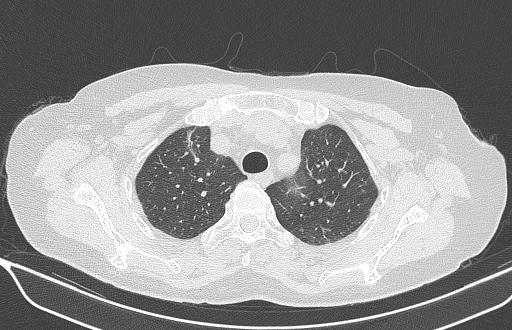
CT of the chest, 4 axial slices from top to bottom, lung window (level -600, width 1600 HU).
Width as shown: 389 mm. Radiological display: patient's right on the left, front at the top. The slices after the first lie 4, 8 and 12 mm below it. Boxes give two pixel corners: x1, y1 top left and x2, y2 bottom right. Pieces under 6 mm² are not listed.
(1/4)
This slice shows a nodule within the upper right lung, with aerated lung around it, toward the front, about 20 x 13 mm.
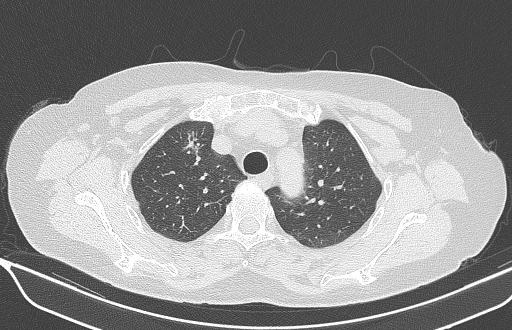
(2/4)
The nodule measures about 22 by 15 mm here.
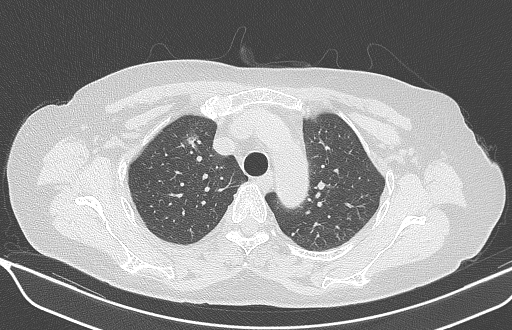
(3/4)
The nodule measures about 2.0 x 1.6 cm here.
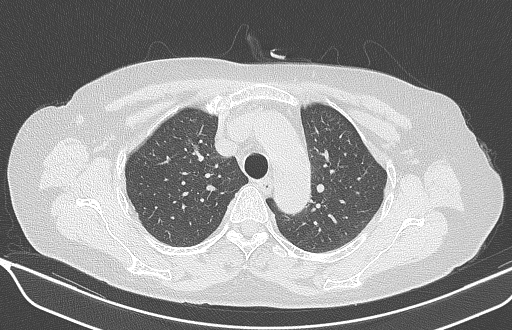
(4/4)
It measures about 13 by 9 mm on this slice. It lies within x1=188 y1=139 x2=199 y2=155.
Conclusion: The nodule measures 22 x 15 mm at its widest and spans 21 mm craniocaudally. Primary lung cancer should be considered.